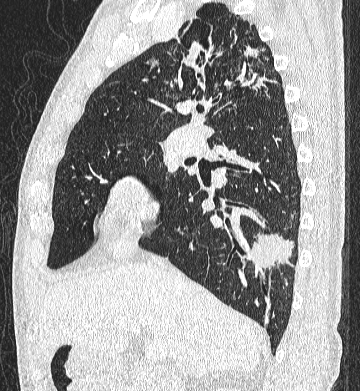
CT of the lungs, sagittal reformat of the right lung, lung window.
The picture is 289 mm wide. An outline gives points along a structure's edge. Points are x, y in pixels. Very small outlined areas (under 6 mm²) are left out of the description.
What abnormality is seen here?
This plane shows a solid mass in the lower right lung, posteriorly, about 38 x 35 mm. Concerning for primary lung cancer.
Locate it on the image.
Its outline runs through 259,230 265,230 267,233 269,232 270,236 274,238 289,237 292,239 291,253 288,263 279,264 277,268 272,269 268,273 265,273 262,271 261,268 256,267 253,260 250,258 250,248 252,246 256,237 256,234.